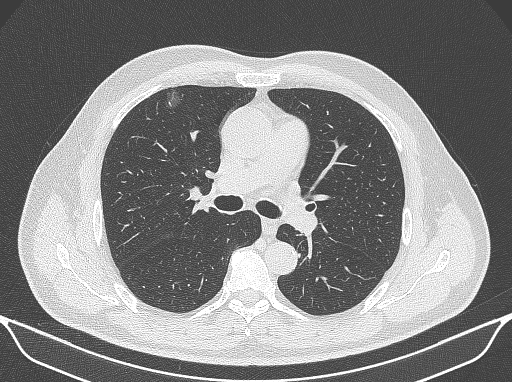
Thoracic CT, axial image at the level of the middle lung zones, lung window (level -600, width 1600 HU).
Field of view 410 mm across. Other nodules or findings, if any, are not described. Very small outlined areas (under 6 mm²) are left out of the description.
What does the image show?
Nodule within the mid right lung, with aerated lung around it, toward the front, about 16 x 15 mm in this plane. Suspicious for primary lung cancer.